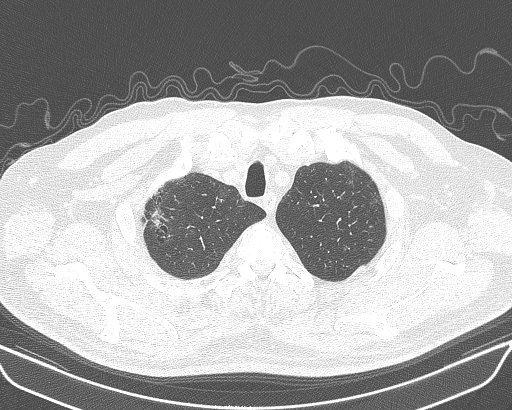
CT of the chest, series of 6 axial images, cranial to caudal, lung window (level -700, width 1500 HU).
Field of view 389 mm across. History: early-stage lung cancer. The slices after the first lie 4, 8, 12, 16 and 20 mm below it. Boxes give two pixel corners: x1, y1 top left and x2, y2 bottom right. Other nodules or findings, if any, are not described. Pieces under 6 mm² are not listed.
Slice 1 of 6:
A nodule is seen in the upper right lung, surrounded by aerated lung; it measures about 18 x 13 mm here.
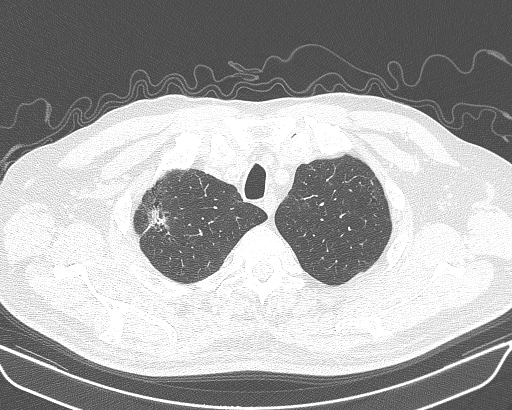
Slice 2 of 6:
It measures about 24 by 19 mm on this slice.
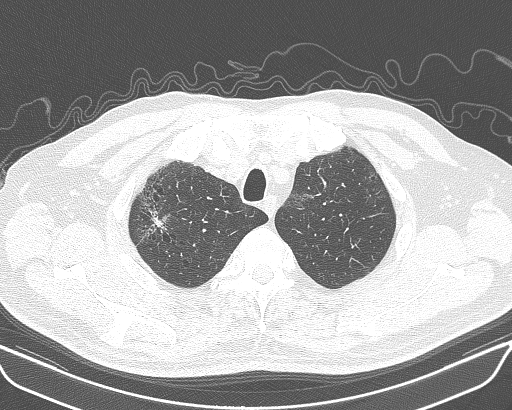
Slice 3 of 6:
At this level it is about 21 x 18 mm.
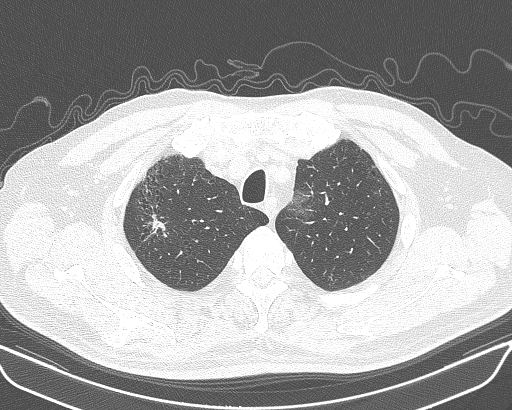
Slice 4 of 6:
At this level it is about 19 x 18 mm.
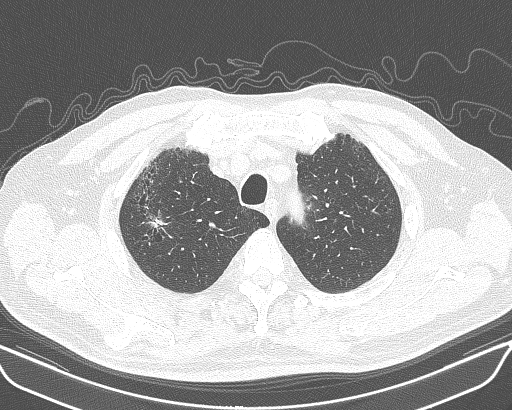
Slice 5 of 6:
It measures about 17 x 15 mm on this slice.
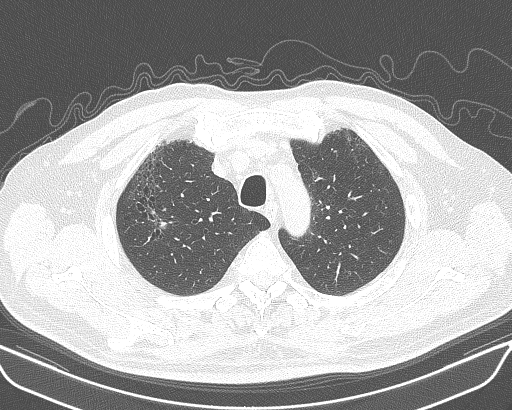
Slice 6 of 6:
The nodule measures about 14 by 9 mm here. The tumor is larger on the slices above. Position: x1=153 y1=218 x2=167 y2=232.
Summary: Nodule measuring 2.4 x 1.9 cm on its widest slice and 27 mm from top to bottom, volume about 4.3 mL. This is the known early-stage lung cancer.